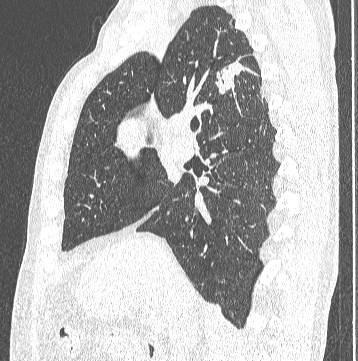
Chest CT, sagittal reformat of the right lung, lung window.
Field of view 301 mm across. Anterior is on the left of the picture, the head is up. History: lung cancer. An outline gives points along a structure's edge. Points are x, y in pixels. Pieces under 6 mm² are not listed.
{"findings": "A mass is seen within the upper right lung, toward the back; it measures about 35 by 26 mm here.", "position": "Its outline runs through (236, 57) (239, 58) (239, 62) (242, 64) (242, 68) (245, 70) (249, 70) (246, 73) (242, 71) (235, 76) (235, 86) (226, 90) (224, 94) (221, 94) (219, 88) (215, 85) (216, 72) (217, 70) (225, 67) (226, 64) (233, 63) (234, 58).", "impression": "This is the known lung cancer."}